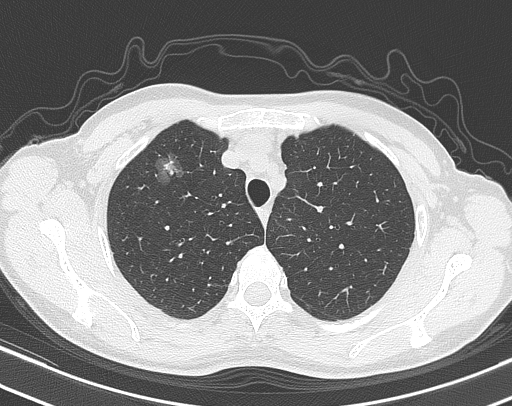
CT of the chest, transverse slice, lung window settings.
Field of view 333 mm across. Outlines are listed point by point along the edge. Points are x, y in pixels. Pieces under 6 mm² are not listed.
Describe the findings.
There is a nodule within the upper right lung, with aerated lung around it, anteriorly, measuring about 2.3 x 1.9 cm on this slice. Suspicious for primary lung cancer.
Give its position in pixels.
Its edge follows 170,153 177,156 178,158 177,160 179,162 182,172 181,179 173,179 171,184 163,187 157,183 154,178 155,164 157,163 157,158.